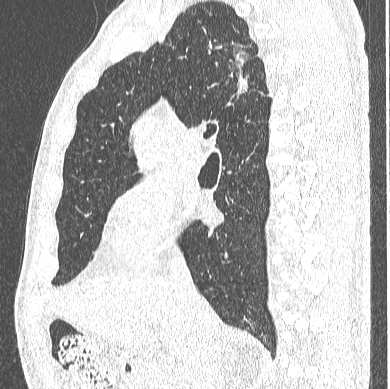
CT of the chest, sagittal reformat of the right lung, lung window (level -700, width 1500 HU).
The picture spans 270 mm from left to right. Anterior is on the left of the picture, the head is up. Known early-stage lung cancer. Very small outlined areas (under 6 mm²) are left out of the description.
A lesion is seen within the upper right lung, with aerated lung around it; it measures about 27 x 23 mm here. This is the known early-stage lung cancer.